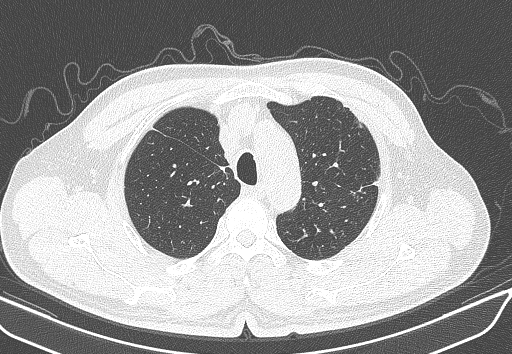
CT of the chest, transverse slice through the upper lungs, lung window (level -650, width 1500 HU).
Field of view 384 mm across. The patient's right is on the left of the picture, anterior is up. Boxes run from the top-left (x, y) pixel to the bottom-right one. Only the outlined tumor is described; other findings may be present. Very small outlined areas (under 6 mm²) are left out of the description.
Nodule in the upper left lung, anteriorly, about 8 by 5 mm in this plane. The tumor is larger on the slices below. It lies within (353, 118) to (360, 127).